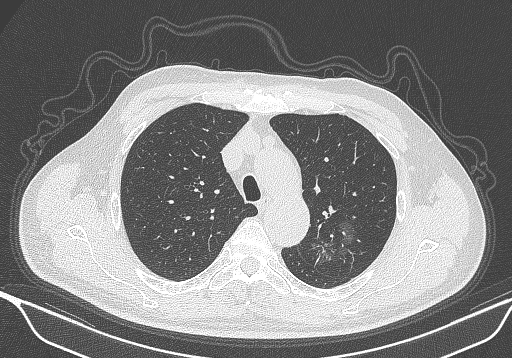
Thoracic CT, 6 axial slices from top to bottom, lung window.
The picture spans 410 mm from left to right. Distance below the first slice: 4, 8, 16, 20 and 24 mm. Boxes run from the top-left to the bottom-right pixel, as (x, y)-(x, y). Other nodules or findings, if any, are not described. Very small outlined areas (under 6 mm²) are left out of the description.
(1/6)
Three separate areas of tumor are outlined on this slice. The tumor lies in the upper left lung, surrounded by aerated lung, posteriorly. Part 1 measures about 19 x 17 mm. Part 2 measures about 17 x 12 mm. Part 3 measures about 9 x 6 mm. Part 1. Position: (313, 239)-(335, 258). Part 2. It lies within (340, 222)-(354, 242). Part 3. Its bounding box is (340, 244)-(347, 254).
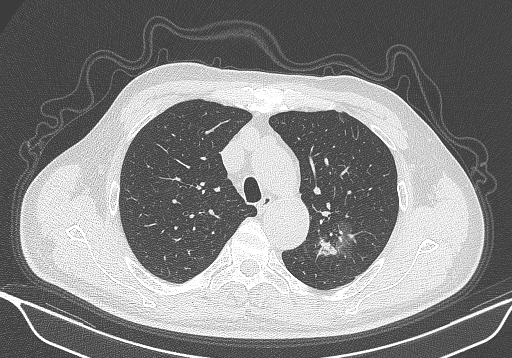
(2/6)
Mass in the upper left lung, surrounded by aerated lung, toward the back, about 3.6 x 2.8 cm in this plane.
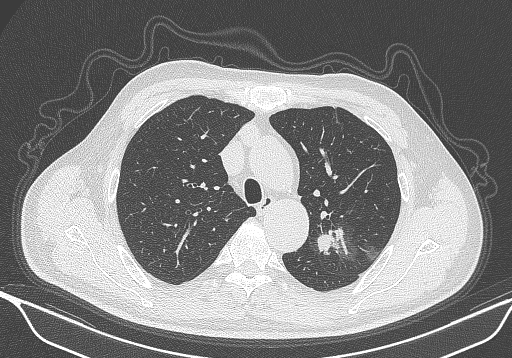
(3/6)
At this level it is about 34 x 27 mm.
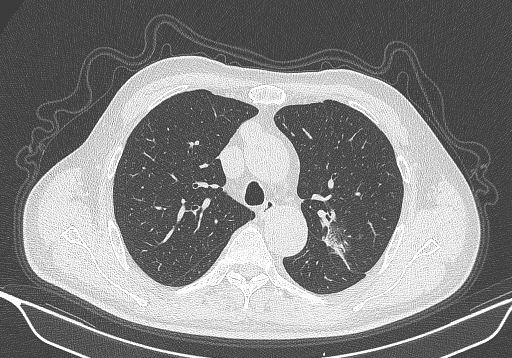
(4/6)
A mass is seen in the left lung, surrounded by aerated lung, posteriorly; it measures about 3.3 x 2.4 cm here.
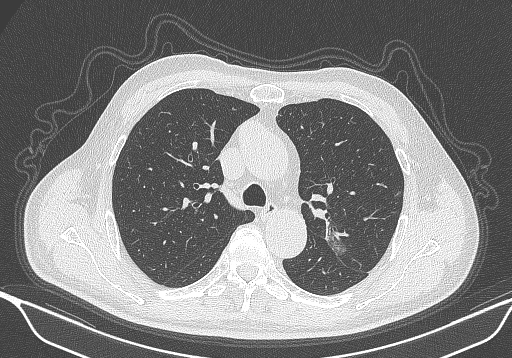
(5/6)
The mass measures about 3.1 x 1.8 cm here.
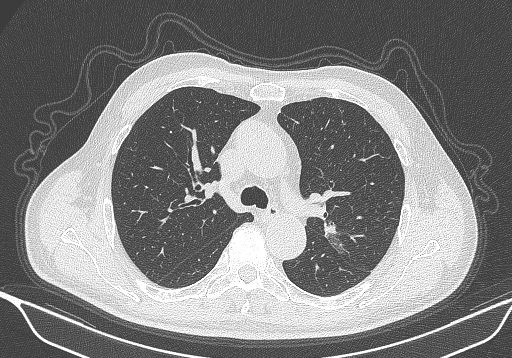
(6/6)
At this level it is about 2.8 x 1.4 cm.
IMPRESSION: Mass measuring 3.4 x 2.7 cm on its widest slice and 37 mm from top to bottom, volume about 13 mL. Primary lung cancer should be considered.